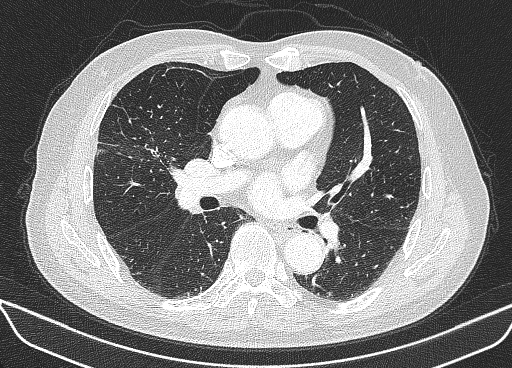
CT of the lungs, 7 axial slices from top to bottom, lung window.
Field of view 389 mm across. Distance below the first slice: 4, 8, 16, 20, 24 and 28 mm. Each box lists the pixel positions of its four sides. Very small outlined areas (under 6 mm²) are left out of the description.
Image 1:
Lesion within the mid right lung, about 8 x 8 mm in this plane. The tumor is larger on the slices below. Its bounding box is left=169, top=170, right=177, bottom=179.
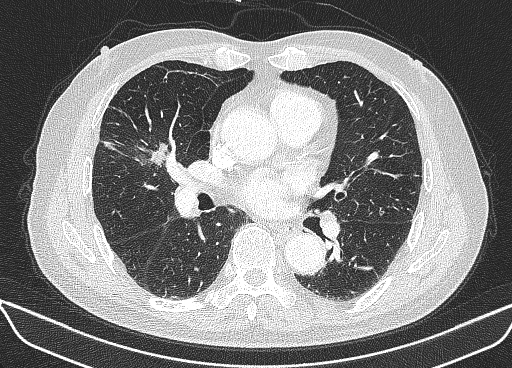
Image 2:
Mass within the right lung, about 34 x 24 mm in this plane. Its bounding box is left=144, top=143, right=178, bottom=179.
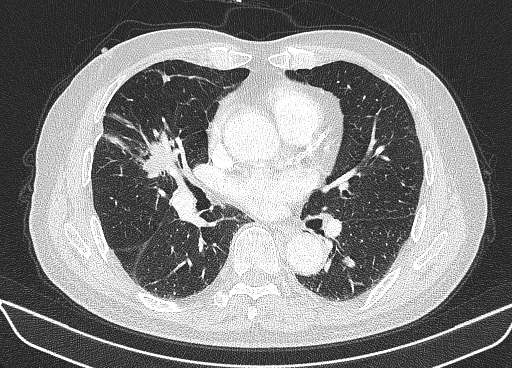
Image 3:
The outlined tumor is cut in two separate parts on this slice. The tumor lies within the right lung. Part 1 measures about 37 by 30 mm. Part 2 measures about 5 x 5 mm. Part 1. Its bounding box is left=143, top=130, right=178, bottom=176. Part 2. Location on the image: left=148, top=140, right=151, bottom=145.
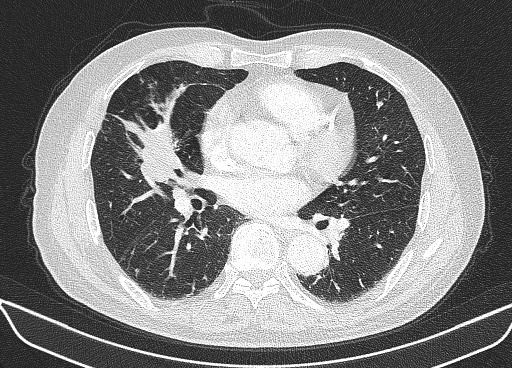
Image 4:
Solid mass in the right lung, about 46 x 42 mm in this plane. Position: left=138, top=126, right=184, bottom=182.
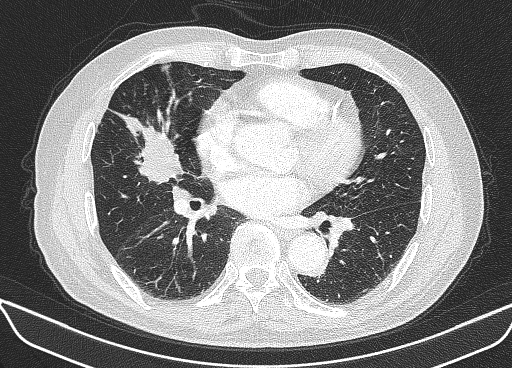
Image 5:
There is a solid mass in the right lung, surrounded by aerated lung, measuring about 47 x 34 mm on this slice. Location on the image: left=139, top=124, right=184, bottom=182.
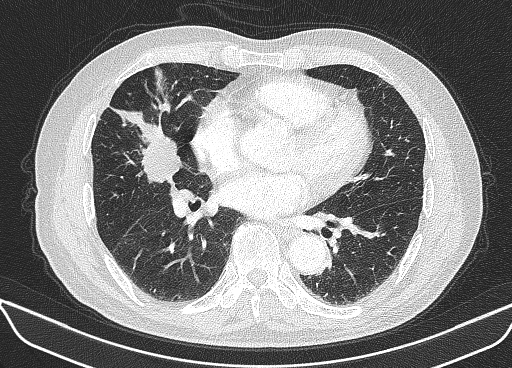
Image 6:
There is a solid mass in the lower right lung, surrounded by aerated lung, measuring about 54 by 36 mm on this slice. Its bounding box is left=136, top=117, right=181, bottom=181.
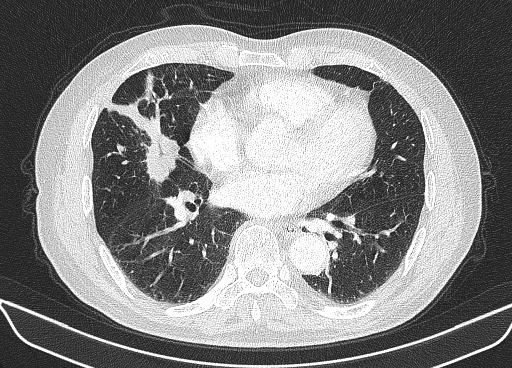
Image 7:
At this level it is about 54 x 32 mm. Position: left=135, top=117, right=179, bottom=181.
Impression: The solid mass measures 46 x 42 mm at its widest and spans 37 mm craniocaudally. Suspicious for primary lung cancer.